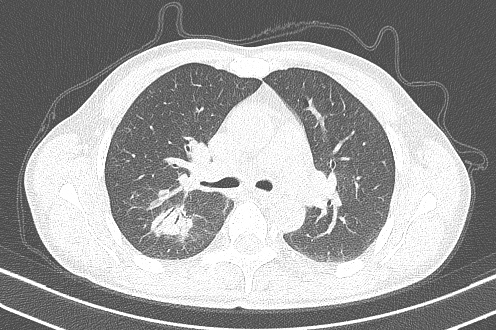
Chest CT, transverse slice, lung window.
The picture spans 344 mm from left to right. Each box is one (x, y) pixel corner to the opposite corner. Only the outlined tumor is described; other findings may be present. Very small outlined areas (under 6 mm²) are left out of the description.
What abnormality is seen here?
A solid mass is seen within the right lung, with aerated lung around it, posteriorly; it measures about 3.3 x 2.6 cm here. Concerning for primary lung cancer.
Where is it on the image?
It lies within (151, 201) to (192, 238).